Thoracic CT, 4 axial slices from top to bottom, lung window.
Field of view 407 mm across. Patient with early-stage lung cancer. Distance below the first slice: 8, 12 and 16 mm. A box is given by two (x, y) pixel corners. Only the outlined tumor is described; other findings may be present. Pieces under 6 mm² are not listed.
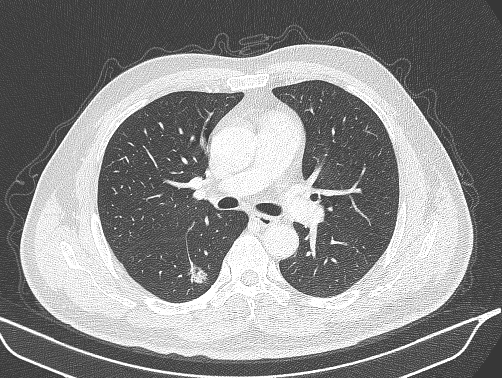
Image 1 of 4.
There is a lesion in the mid right lung, toward the back, measuring about 19 x 14 mm on this slice. The tumor is larger on the slices below. Position: (187, 265)-(208, 284).
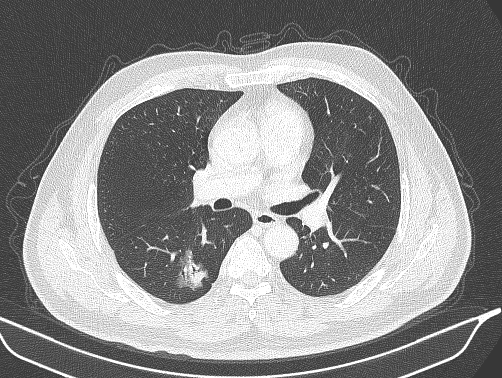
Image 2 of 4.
At this level it is about 34 x 28 mm. It lies within (175, 251)-(207, 292).
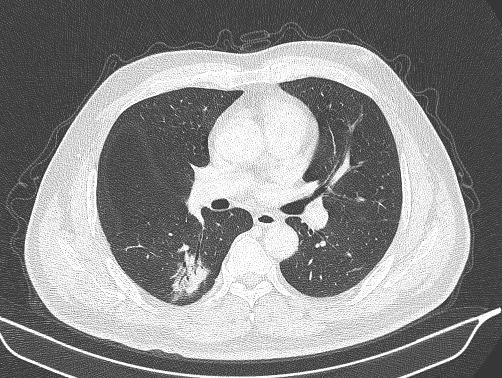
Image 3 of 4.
The mass measures about 3.6 x 3.2 cm here. Its bounding box is (171, 253)-(208, 296).
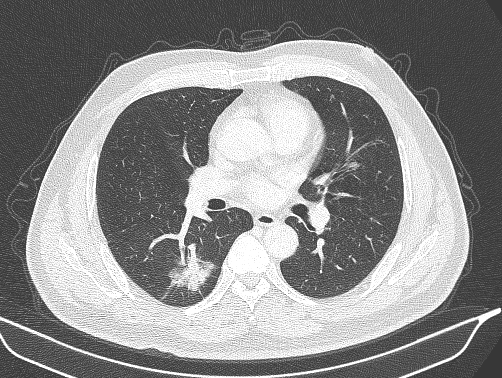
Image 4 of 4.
The mass measures about 37 x 32 mm here. It lies within (167, 256)-(211, 290).
Impression: Mass measuring 37 by 32 mm on its widest slice and 27 mm from top to bottom, volume about 12 mL. In keeping with the known early-stage lung cancer.